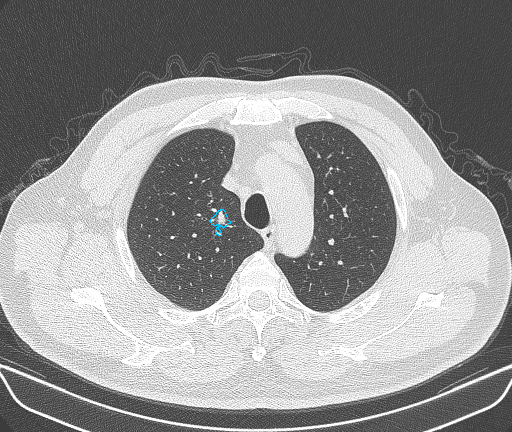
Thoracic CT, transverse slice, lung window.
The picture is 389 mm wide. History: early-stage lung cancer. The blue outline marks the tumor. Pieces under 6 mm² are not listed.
On this image: The outlined tumor is cut in two separate parts on this slice. The tumor lies within the upper right lung. Part 1 measures about 14 x 13 mm. Part 2 measures about 6 by 3 mm.
Summary: In keeping with the known early-stage lung cancer.